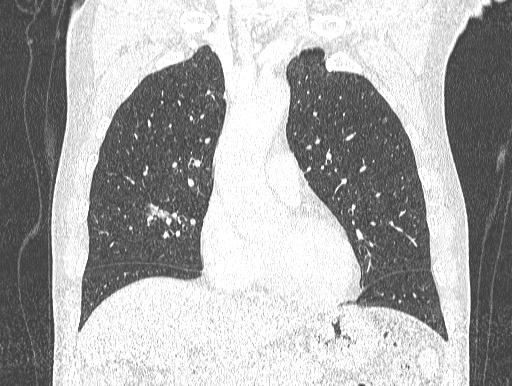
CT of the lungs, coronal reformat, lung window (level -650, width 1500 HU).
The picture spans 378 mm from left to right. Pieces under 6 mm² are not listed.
- Findings: A lesion is seen within the lower right lung, with aerated lung around it; it measures about 2.5 x 1.8 cm here.
- Impression: Concerning for primary lung cancer.